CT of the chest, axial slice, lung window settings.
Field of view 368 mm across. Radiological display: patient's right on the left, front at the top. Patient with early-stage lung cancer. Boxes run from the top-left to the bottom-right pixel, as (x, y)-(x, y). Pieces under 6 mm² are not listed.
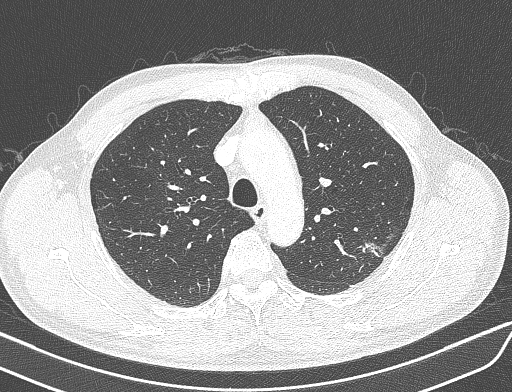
- Findings: This slice shows a nodule in the upper left lung, surrounded by aerated lung, toward the back, about 1.3 x 1.1 cm.
- Position: (362, 241)-(378, 252).
- Impression: This is the known early-stage lung cancer.